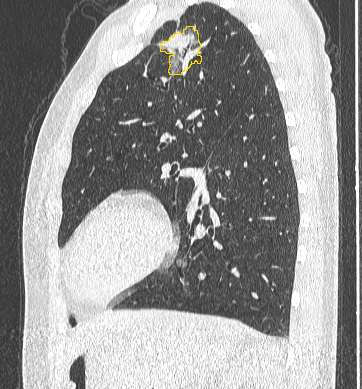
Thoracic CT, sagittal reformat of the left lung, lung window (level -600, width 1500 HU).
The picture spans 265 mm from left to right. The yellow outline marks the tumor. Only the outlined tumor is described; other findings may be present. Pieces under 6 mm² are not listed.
Findings: This plane shows a mass in the upper left lung, surrounded by aerated lung, about 38 x 32 mm.
Conclusion: Suspicious for primary lung cancer.